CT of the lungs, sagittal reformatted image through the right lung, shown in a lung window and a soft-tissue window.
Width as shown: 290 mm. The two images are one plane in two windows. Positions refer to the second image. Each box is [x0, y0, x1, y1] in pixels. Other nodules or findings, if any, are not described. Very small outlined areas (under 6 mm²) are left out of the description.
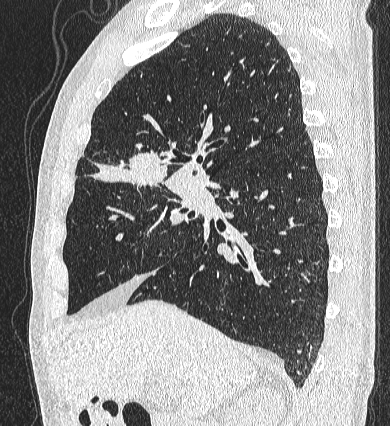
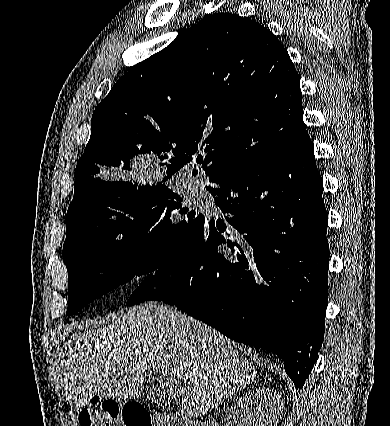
Description: A solid mass is seen within the mid right lung, anteriorly; it measures about 40 x 31 mm here. It has a median CT number of about 15 HU. It lies within [117, 148, 168, 188].
Impression: Concerning for primary lung cancer.